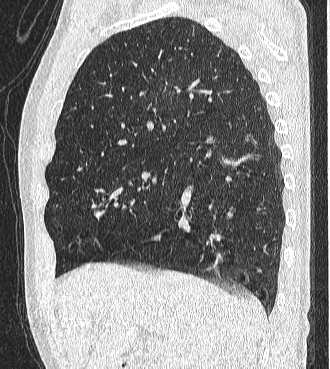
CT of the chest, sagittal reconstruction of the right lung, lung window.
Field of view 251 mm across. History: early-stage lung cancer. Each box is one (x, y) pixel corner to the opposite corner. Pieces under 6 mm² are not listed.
On this image: A lesion is seen within the right lung, with aerated lung around it; it measures about 8 by 6 mm here. Only the margin of the tumor lies in this plane. It lies within (166, 88) to (172, 98).